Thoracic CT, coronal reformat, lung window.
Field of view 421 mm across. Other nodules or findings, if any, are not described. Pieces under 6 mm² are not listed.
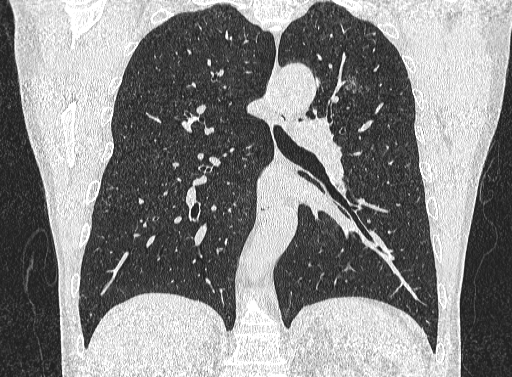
Findings: A nodule is seen in the upper left lung, surrounded by aerated lung; it measures about 2.1 x 2.0 cm here.
Summary: Concerning for primary lung cancer.